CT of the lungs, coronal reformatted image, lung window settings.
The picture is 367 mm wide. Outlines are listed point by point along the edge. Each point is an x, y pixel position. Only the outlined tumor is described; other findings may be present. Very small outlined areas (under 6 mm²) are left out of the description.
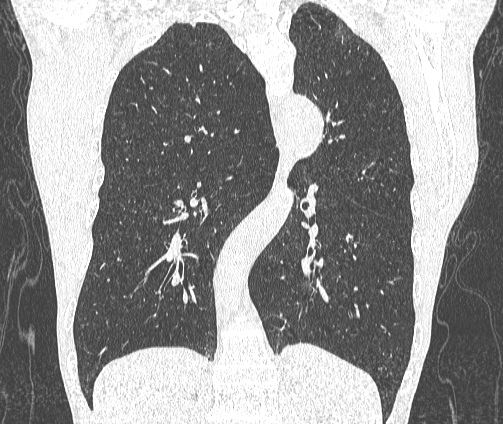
Description: Nodule in the upper left lung, surrounded by aerated lung, about 14 by 10 mm in this plane. Its edge follows 340,25 343,26 344,30 347,31 348,33 348,39 345,39 343,43 341,43 340,40 337,39 335,33 335,27 338,27 339,29.
Conclusion: Concerning for primary lung cancer.